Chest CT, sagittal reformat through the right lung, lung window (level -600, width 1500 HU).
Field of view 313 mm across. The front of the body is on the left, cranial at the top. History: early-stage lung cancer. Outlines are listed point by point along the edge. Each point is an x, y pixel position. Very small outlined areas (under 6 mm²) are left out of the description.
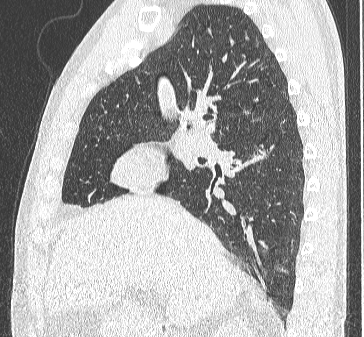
On this image: A nodule is seen in the mid right lung, surrounded by aerated lung, posteriorly; it measures about 19 x 12 mm here. Outline: 263,148 269,149 273,152 274,156 271,158 268,157 267,160 262,160 261,158 260,160 258,157 256,158 253,156 254,152 258,149.
IMPRESSION: In keeping with the known early-stage lung cancer.